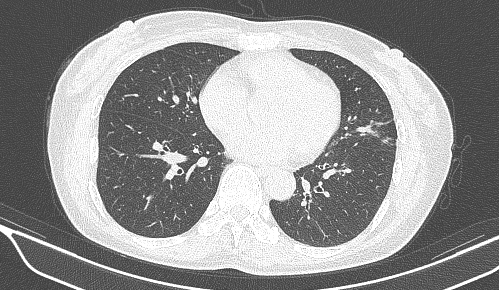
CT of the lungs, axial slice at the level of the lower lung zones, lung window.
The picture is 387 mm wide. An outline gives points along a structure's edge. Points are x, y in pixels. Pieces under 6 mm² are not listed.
A nodule is seen in the lower left lung, surrounded by aerated lung; it measures about 14 by 12 mm here. Its outline runs through (375, 122) (378, 125) (373, 130) (376, 131) (377, 133) (380, 132) (382, 134) (380, 137) (376, 135) (370, 135) (366, 131). Suspicious for primary lung cancer.